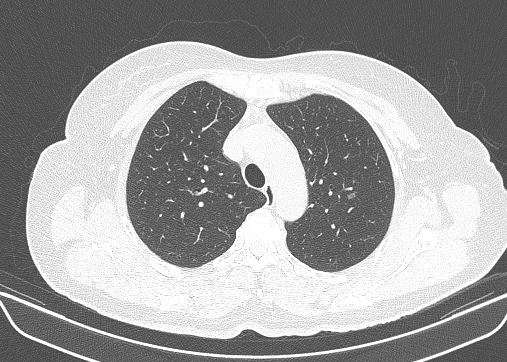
CT of the lungs, transverse slice at the level of the upper lung zones, lung window settings.
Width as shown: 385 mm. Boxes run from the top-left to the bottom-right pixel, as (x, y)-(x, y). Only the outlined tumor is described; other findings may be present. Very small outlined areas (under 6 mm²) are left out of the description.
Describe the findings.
This slice shows a nodule in the upper left lung, surrounded by aerated lung, about 9 by 8 mm. Primary lung cancer should be considered.
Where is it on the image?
It lies within (348, 191)-(357, 200).